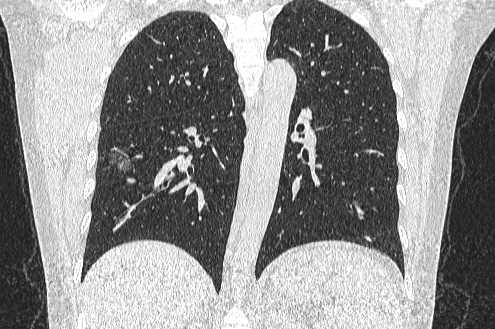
CT of the chest, coronal reformatted image, lung window.
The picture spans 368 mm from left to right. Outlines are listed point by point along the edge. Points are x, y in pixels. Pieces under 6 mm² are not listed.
Nodule in the right lung, surrounded by aerated lung, about 2.0 x 1.4 cm in this plane. Outline: (118, 149) (121, 149) (124, 157) (128, 157) (129, 160) (132, 161) (132, 171) (119, 170) (115, 166) (115, 164) (111, 162) (111, 159) (114, 153). Suspicious for primary lung cancer.